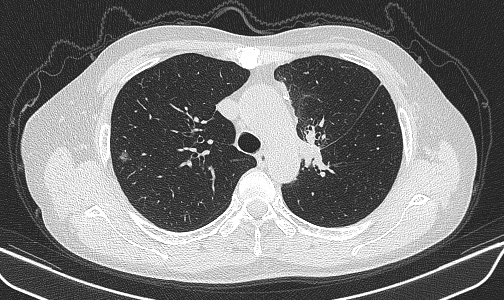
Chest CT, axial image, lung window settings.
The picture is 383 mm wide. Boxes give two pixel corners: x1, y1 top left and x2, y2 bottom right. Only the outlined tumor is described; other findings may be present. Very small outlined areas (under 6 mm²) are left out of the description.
The outlined tumor is cut in three separate parts on this slice. The tumor lies in the upper right lung, surrounded by aerated lung. Part 1 measures about 10 x 8 mm. Part 2 measures about 5 by 2 mm. Part 3 measures about 4 x 2 mm. The tumor is larger on the slices above. Part 1. Its bounding box is x1=120 y1=152 x2=130 y2=163. Part 2. Location on the image: x1=132 y1=167 x2=138 y2=169. Part 3. Position: x1=130 y1=163 x2=134 y2=165.